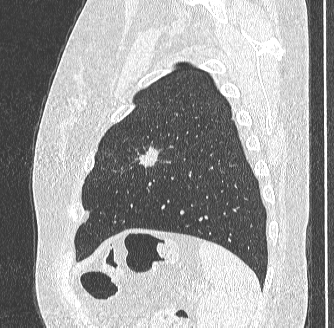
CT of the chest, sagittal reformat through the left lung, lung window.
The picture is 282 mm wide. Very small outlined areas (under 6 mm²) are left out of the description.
FINDINGS: There is a solid nodule within the mid left lung, with aerated lung around it, measuring about 22 by 16 mm on this plane.
IMPRESSION: Suspicious for primary lung cancer.